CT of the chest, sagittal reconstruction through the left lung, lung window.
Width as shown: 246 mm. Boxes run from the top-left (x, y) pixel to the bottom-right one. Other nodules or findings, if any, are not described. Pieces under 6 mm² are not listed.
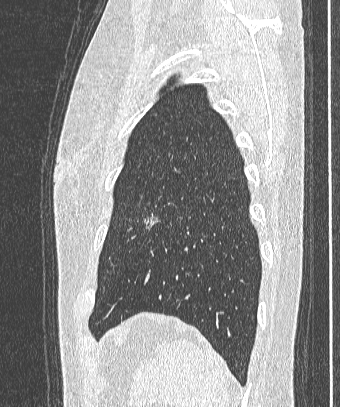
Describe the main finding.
Nodule within the left lung, with aerated lung around it, about 15 by 12 mm in this plane. Primary lung cancer should be considered.
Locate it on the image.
Position: (143, 213) to (162, 229).